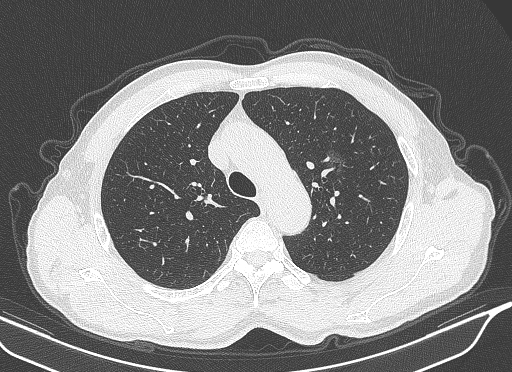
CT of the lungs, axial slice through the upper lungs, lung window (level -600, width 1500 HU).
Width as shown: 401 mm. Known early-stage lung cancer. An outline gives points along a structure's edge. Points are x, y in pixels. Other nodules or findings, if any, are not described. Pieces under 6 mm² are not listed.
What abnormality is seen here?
Pure ground-glass nodule in the upper left lung, surrounded by aerated lung, about 23 by 18 mm in this plane. This is the known early-stage lung cancer.
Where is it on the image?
Outline: 330,149 339,152 343,159 347,161 347,164 343,166 344,169 343,174 336,173 332,176 330,174 331,172 330,170 325,166 324,163 326,159 325,157 328,154 327,153 328,150.